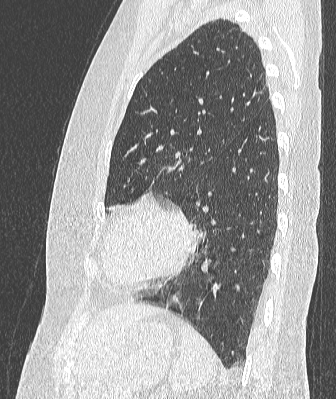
Thoracic CT, sagittal reformat through the left lung, lung window (level -600, width 1600 HU).
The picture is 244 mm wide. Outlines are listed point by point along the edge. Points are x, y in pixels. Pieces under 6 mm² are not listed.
There is a lesion in the mid left lung, surrounded by aerated lung, measuring about 5 x 4 mm on this plane. Only the margin of the tumor lies in this plane. Its edge follows 166,165 171,165 171,168 166,168.